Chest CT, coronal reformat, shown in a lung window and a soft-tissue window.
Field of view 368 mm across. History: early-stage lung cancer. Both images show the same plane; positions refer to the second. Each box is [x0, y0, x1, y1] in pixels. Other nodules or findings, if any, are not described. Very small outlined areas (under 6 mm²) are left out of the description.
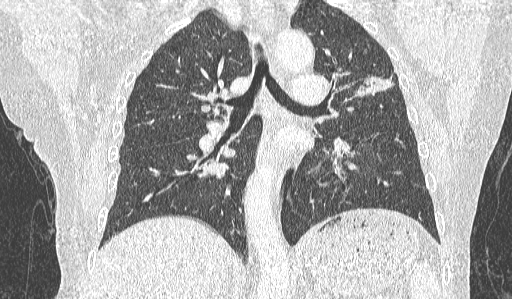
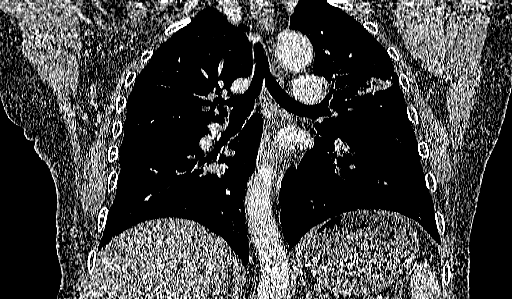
Two separate areas of tumor are outlined on this plane. The tumor lies within the left lung. Part 1 measures about 15 x 13 mm. Part 2 measures about 7 by 4 mm. This plane passes near the tumor's edge. Part 1. Its bounding box is [366, 75, 381, 94]. Part 2. Position: [358, 83, 363, 92].